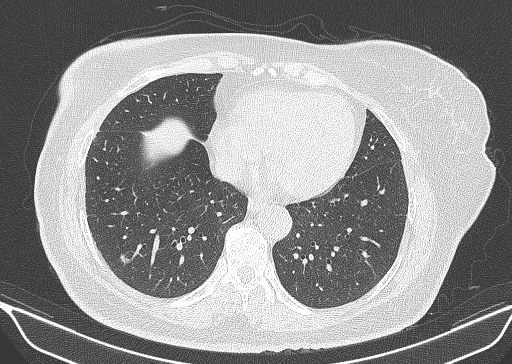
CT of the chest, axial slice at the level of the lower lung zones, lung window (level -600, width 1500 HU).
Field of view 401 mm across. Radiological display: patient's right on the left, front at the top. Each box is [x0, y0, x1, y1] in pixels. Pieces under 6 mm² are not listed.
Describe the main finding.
A nodule is seen within the lower right lung, with aerated lung around it, toward the back; it measures about 11 by 7 mm here. Primary lung cancer should be considered.
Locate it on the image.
Position: [119, 252, 129, 263].